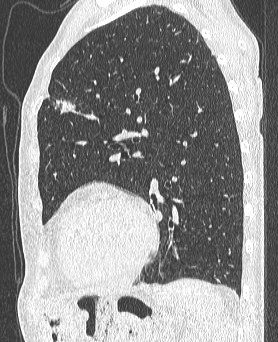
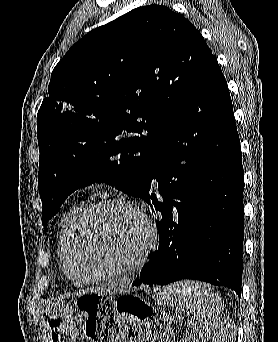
CT of the chest, sagittal reformat of the left lung, lung window, then mediastinal window.
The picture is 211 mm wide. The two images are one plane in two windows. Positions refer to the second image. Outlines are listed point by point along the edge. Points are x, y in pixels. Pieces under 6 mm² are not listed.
Description: There is a nodule within the left lung, with aerated lung around it, anteriorly, measuring about 20 x 15 mm on this plane. Its outline runs through (62, 96) (65, 96) (69, 101) (71, 101) (72, 104) (77, 104) (77, 110) (75, 111) (74, 114) (62, 114) (58, 108) (56, 110) (55, 108) (56, 97) (57, 99) (59, 99).
Summary: Concerning for primary lung cancer.